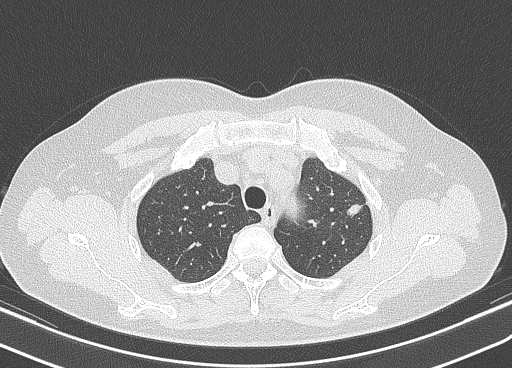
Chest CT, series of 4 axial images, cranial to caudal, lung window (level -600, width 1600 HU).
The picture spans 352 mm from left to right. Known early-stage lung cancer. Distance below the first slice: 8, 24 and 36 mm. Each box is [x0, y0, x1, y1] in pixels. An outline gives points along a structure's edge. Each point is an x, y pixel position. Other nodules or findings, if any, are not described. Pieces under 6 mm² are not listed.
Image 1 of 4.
A lesion is seen in the upper left lung, surrounded by aerated lung; it measures about 10 by 8 mm here. This slice lies near the upper end of the tumor. Location on the image: [347, 204, 359, 214].
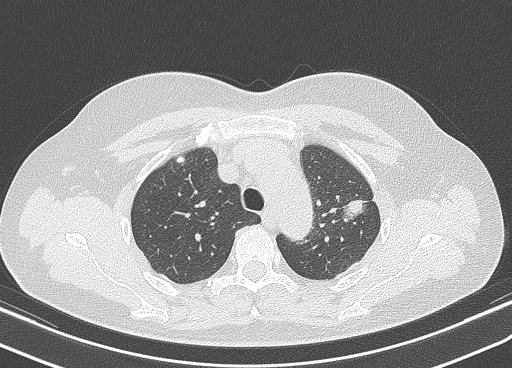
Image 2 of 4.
The lesion measures about 21 by 15 mm here.
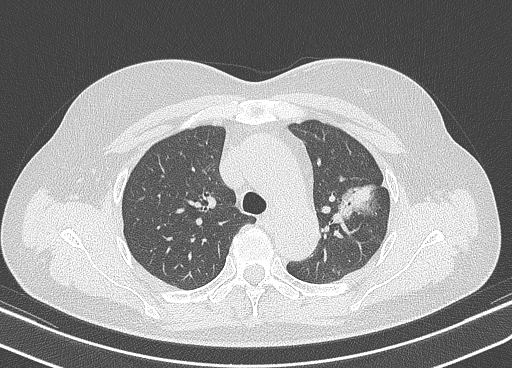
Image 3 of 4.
The mass measures about 39 x 29 mm here.
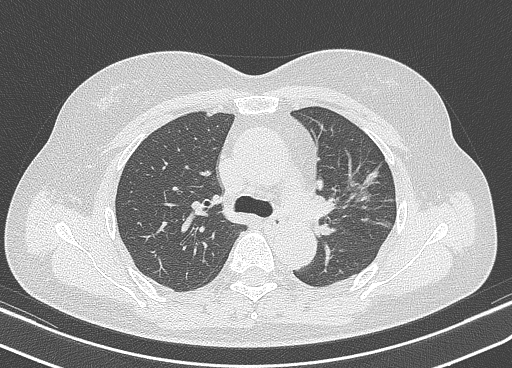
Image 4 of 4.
Three separate areas of tumor are outlined on this slice. The tumor lies in the left lung, surrounded by aerated lung. Part 1 measures about 26 x 11 mm. Part 2 measures about 5 by 5 mm. Part 3 measures about 4 x 2 mm. The tumor is larger on the slices above. Part 1. Outline: 370,173 375,173 378,176 375,178 376,185 368,187 367,192 361,199 361,202 359,204 355,204 353,202 353,199 356,196 356,188 363,183 363,179. Part 2. Its bounding box is [346, 196, 351, 201]. Part 3. Position: [352, 191, 354, 196].
IMPRESSION: The mass measures 39 by 29 mm at its widest and spans 44 mm craniocaudally. This is the known early-stage lung cancer.